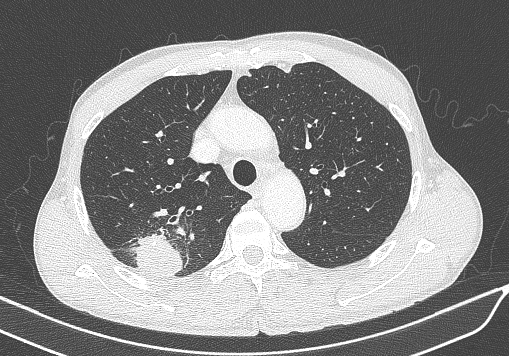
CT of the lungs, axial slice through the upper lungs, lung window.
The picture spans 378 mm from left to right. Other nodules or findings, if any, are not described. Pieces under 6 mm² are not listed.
FINDINGS: There is a mass in the upper right lung, toward the back, measuring about 39 by 34 mm on this slice.
Summary: Concerning for primary lung cancer.